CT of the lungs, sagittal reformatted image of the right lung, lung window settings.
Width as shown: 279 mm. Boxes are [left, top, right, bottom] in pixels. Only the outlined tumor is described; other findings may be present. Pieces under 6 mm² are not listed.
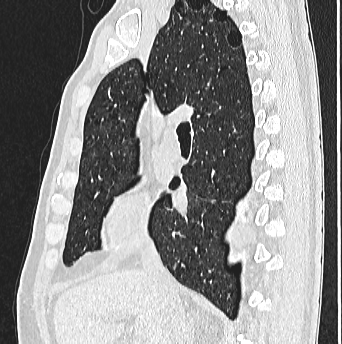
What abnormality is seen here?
A nodule is seen within the upper right lung, with aerated lung around it; it measures about 10 x 8 mm here. Primary lung cancer should be considered.
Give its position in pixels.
Location on the image: [186, 20, 194, 28].